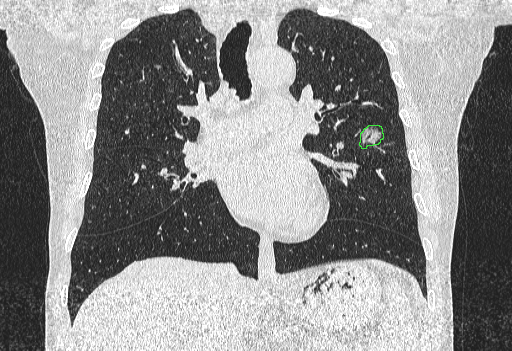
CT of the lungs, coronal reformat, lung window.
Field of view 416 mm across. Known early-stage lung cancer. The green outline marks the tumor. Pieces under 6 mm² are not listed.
Description: There is a solid nodule in the mid left lung, surrounded by aerated lung, measuring about 2.3 x 1.6 cm on this plane.
IMPRESSION: This is the known early-stage lung cancer.